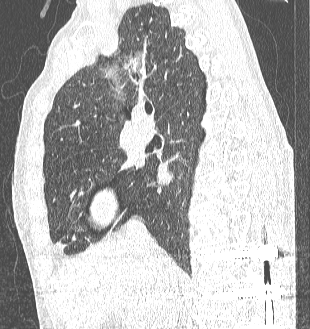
Thoracic CT, sagittal reformat through the right lung, lung window (level -700, width 1500 HU).
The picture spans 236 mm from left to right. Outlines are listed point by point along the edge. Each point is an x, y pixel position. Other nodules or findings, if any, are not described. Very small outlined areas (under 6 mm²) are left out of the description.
Findings: There is a nodule in the upper right lung, measuring about 23 by 20 mm on this plane. Its edge follows (141, 49) (145, 50) (146, 58) (146, 65) (144, 66) (143, 74) (132, 73) (128, 74) (126, 71) (123, 70) (127, 54) (129, 54) (130, 51) (139, 51).
Summary: Concerning for primary lung cancer.